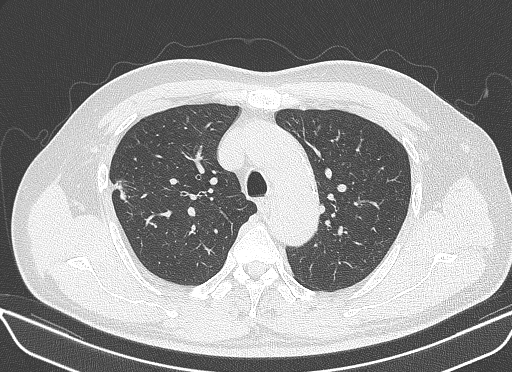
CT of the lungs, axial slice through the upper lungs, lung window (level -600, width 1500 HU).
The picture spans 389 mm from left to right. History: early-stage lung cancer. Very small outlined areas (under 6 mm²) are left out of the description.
On this image: Lesion within the upper right lung, with aerated lung around it, about 20 x 15 mm in this plane.
Summary: In keeping with the known early-stage lung cancer.